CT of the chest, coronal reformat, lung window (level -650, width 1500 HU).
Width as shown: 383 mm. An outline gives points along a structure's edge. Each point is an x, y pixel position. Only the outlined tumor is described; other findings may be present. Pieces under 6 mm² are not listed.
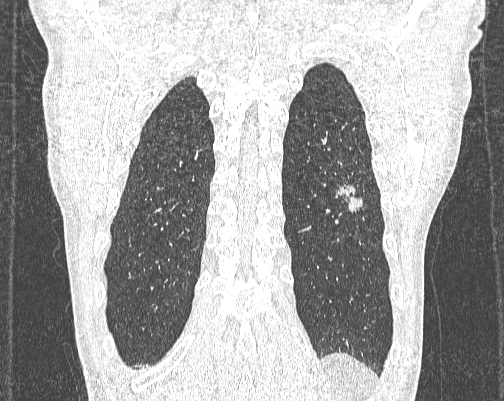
Solid nodule within the mid left lung, with aerated lung around it, about 25 by 17 mm in this plane. Its outline runs through 342,183 345,183 347,186 349,186 351,183 355,184 355,191 363,199 362,207 359,210 356,210 354,212 348,211 344,207 344,200 342,198 338,198 337,195. Suspicious for primary lung cancer.